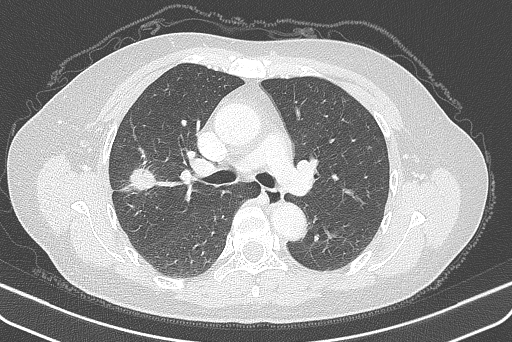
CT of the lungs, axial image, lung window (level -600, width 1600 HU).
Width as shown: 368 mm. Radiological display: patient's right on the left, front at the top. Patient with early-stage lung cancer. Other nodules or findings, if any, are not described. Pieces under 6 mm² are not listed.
On this image: There is a solid nodule in the mid right lung, surrounded by aerated lung, measuring about 2.0 x 1.7 cm on this slice.
Conclusion: In keeping with the known early-stage lung cancer.